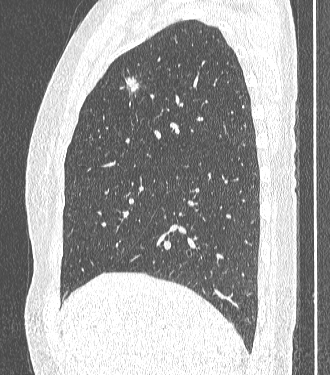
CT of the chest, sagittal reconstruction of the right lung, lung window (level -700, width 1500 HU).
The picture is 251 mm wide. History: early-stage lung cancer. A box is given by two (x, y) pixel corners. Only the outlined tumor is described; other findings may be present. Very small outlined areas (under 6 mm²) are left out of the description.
{"findings": "There is a solid nodule within the upper right lung, with aerated lung around it, toward the front, measuring about 16 x 12 mm on this plane.", "position": "Its bounding box is (126, 76)-(139, 95).", "impression": "This is the known early-stage lung cancer."}